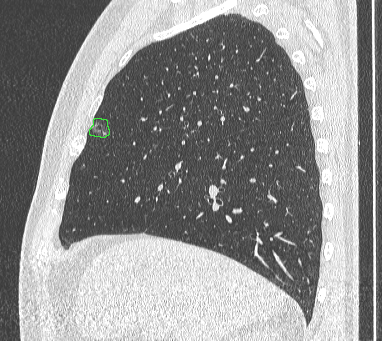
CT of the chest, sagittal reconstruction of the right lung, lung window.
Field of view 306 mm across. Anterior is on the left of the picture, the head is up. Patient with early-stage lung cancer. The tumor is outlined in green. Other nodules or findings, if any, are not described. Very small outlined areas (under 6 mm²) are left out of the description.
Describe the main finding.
Nodule in the mid right lung, toward the front, about 17 by 16 mm in this plane. This is the known early-stage lung cancer.